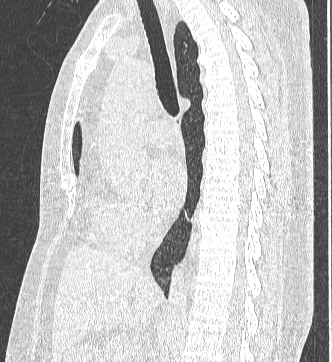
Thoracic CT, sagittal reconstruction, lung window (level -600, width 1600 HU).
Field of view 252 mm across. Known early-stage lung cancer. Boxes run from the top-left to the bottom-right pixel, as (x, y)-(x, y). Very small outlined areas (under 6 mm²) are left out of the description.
There is a nodule in the chest, measuring about 7 x 5 mm on this plane. Only the margin of the tumor lies in this plane. It lies within (184, 211)-(189, 219).